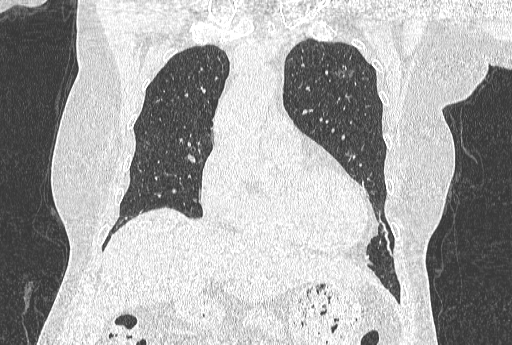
Thoracic CT, coronal reconstruction, lung window settings.
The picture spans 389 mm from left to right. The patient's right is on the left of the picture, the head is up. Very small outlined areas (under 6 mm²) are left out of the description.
{"findings": "A nodule is seen in the upper left lung, surrounded by aerated lung; it measures about 18 x 14 mm here.", "impression": "Suspicious for primary lung cancer."}